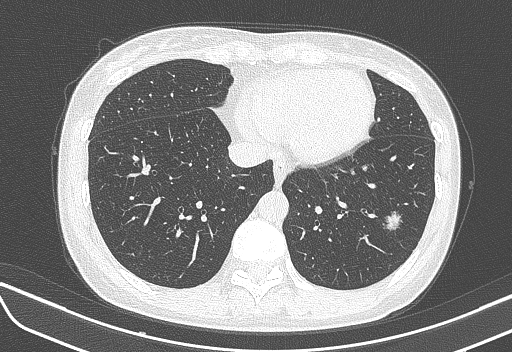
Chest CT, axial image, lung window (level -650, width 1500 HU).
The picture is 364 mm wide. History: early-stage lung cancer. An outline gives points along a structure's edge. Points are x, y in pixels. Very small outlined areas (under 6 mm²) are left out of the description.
FINDINGS: A solid nodule is seen within the lower left lung, with aerated lung around it, toward the back; it measures about 15 by 13 mm here. Outline: 393,212 396,212 399,215 399,219 401,220 402,223 399,229 391,231 386,228 384,222 386,216 391,215.
Conclusion: This is the known early-stage lung cancer.